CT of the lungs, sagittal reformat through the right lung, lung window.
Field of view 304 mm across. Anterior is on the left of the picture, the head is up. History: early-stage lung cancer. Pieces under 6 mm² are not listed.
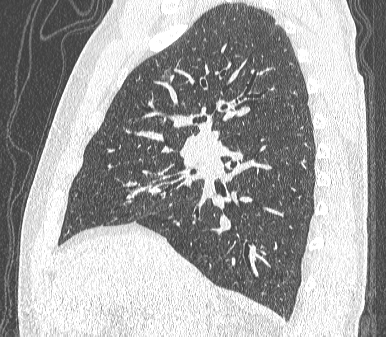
Nodule within the upper right lung, with aerated lung around it, anteriorly, about 17 x 12 mm in this plane. In keeping with the known early-stage lung cancer.